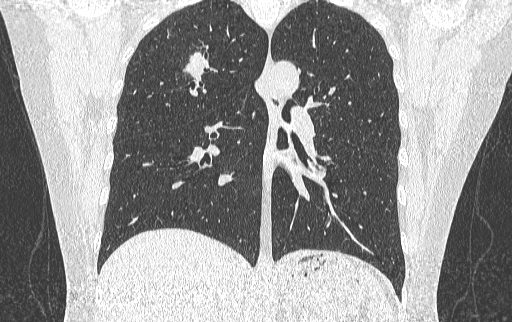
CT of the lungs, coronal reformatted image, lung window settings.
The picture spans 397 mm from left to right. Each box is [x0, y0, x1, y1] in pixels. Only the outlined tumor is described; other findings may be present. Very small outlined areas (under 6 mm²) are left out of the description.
On this image: This plane shows a solid nodule within the upper right lung, with aerated lung around it, about 23 by 17 mm. Location on the image: [184, 50, 206, 79].
Summary: Primary lung cancer should be considered.